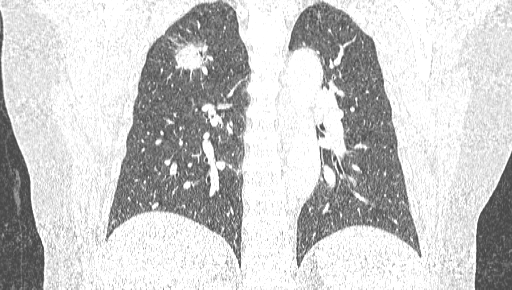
Thoracic CT, coronal reformatted image, lung window.
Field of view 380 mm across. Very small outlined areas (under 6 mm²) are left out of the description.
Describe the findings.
A solid nodule is seen in the upper right lung, surrounded by aerated lung; it measures about 28 by 22 mm here. Primary lung cancer should be considered.